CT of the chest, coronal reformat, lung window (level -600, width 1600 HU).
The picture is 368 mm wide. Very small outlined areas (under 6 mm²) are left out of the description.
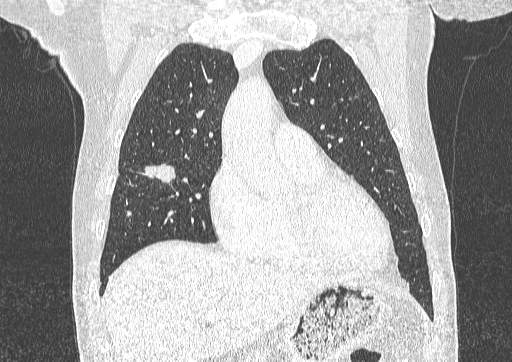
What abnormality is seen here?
There is a solid nodule within the mid right lung, with aerated lung around it, measuring about 2.3 x 1.9 cm on this plane. Concerning for primary lung cancer.